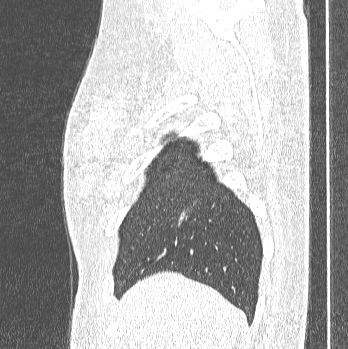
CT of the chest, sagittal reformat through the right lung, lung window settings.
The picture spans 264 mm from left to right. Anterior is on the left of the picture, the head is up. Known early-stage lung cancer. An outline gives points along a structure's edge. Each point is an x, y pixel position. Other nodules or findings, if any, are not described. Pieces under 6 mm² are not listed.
{"findings": "There is a nodule within the lower right lung, with aerated lung around it, measuring about 16 x 8 mm on this plane.", "position": "185,207 189,208 186,219 182,221 181,225 178,225 177,224 178,213 182,211.", "impression": "In keeping with the known early-stage lung cancer."}